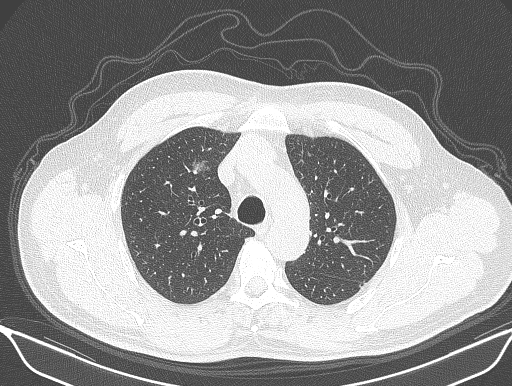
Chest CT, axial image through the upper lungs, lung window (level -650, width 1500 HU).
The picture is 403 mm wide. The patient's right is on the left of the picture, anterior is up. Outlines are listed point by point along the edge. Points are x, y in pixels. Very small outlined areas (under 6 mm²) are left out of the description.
{"findings": "Nodule in the upper right lung, surrounded by aerated lung, anteriorly, about 16 x 14 mm in this plane.", "position": "195,160 207,161 208,163 207,171 205,172 203,171 202,173 196,175 193,174 191,167 193,161.", "impression": "Primary lung cancer should be considered."}